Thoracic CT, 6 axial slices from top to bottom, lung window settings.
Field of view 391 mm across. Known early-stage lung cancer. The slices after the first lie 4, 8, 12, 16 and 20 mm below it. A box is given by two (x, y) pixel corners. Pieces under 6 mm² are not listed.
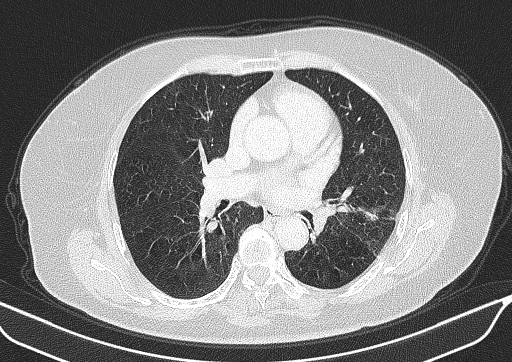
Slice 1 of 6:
There is a nodule within the mid left lung, with aerated lung around it, measuring about 8 by 5 mm on this slice. This slice lies near the upper end of the tumor. Location on the image: (368, 213)-(377, 221).
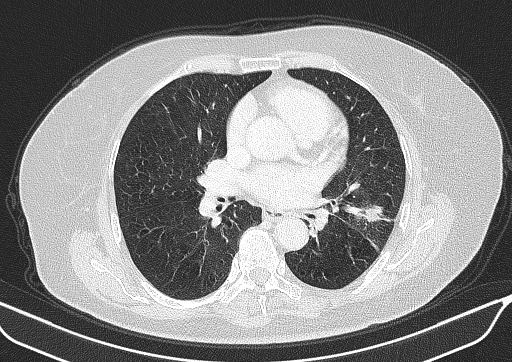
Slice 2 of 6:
At this level it is about 2.6 x 1.5 cm.
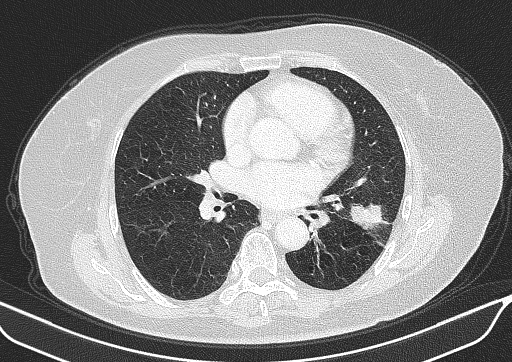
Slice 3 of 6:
Solid nodule in the left lung, surrounded by aerated lung, about 26 by 22 mm in this plane.
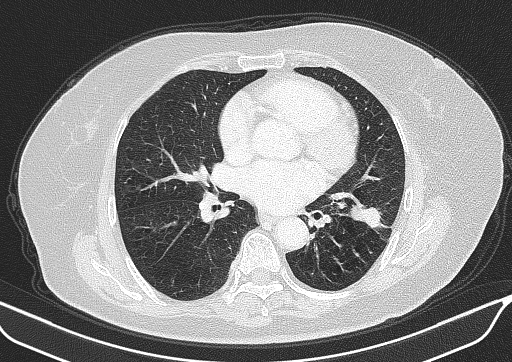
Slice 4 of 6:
It measures about 2.6 x 1.7 cm on this slice.
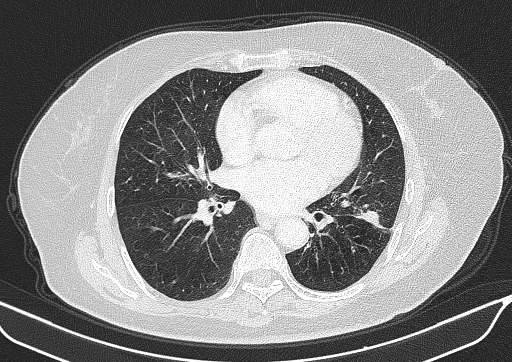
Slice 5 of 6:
At this level it is about 20 by 12 mm.
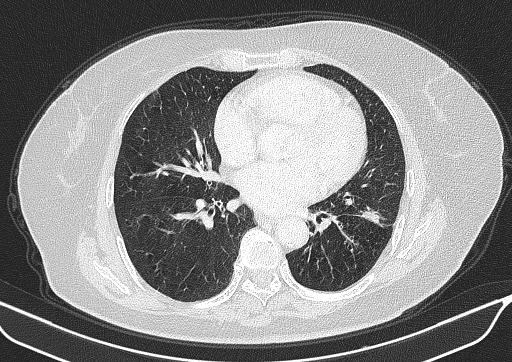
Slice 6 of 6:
It measures about 1.6 x 1.0 cm on this slice. This slice lies near the lower end of the tumor.
Conclusion: Solid nodule measuring 26 by 22 mm on its widest slice and 25 mm from top to bottom, volume about 4.7 mL. This is the known early-stage lung cancer.